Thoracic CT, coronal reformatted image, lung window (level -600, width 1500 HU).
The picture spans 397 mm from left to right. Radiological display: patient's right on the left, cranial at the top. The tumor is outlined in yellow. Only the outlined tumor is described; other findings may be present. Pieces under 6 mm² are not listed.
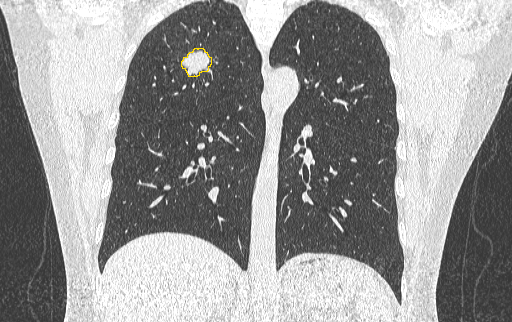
{"findings": "A solid nodule is seen within the upper right lung, with aerated lung around it; it measures about 2.3 x 2.0 cm here.", "impression": "Concerning for primary lung cancer."}